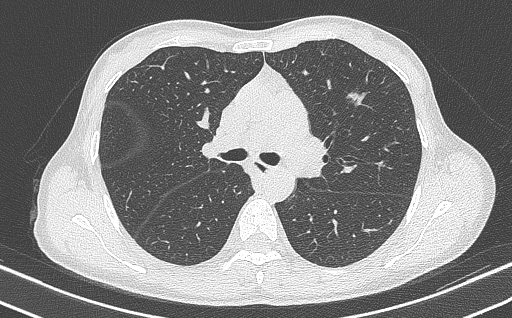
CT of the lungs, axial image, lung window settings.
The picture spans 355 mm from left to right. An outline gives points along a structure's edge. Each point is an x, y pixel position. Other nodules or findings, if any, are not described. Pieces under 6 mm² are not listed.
- Findings: This slice shows a nodule in the mid left lung, surrounded by aerated lung, anteriorly, about 15 by 13 mm.
- Position: (352, 91) (358, 91) (360, 95) (364, 92) (367, 95) (366, 99) (359, 104) (357, 109) (353, 108) (353, 106) (346, 97) (347, 94).
- Impression: Concerning for primary lung cancer.